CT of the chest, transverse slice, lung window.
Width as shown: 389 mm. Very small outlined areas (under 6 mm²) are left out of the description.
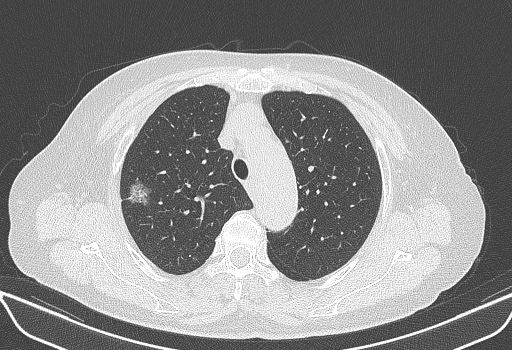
A nodule is seen in the right lung, surrounded by aerated lung; it measures about 23 x 17 mm here. Suspicious for primary lung cancer.